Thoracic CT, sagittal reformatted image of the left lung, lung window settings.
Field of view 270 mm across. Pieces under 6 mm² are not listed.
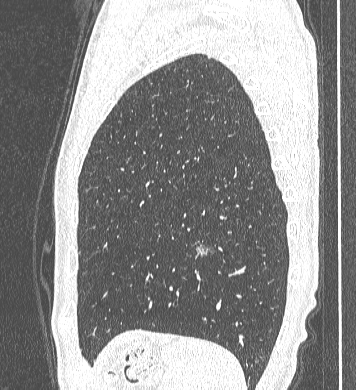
Nodule within the lower left lung, with aerated lung around it, about 16 x 12 mm in this plane. Primary lung cancer should be considered.